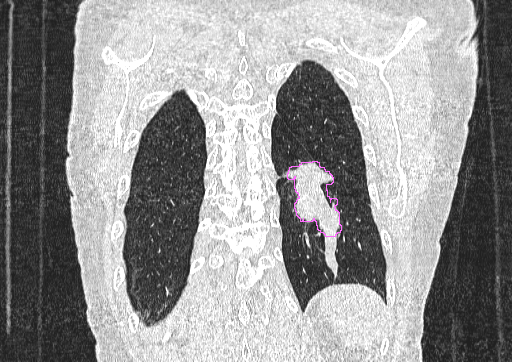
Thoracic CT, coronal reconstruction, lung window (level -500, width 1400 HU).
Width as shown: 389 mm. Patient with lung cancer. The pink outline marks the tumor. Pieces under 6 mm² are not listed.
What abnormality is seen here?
This plane shows a solid mass within the left lung, with aerated lung around it, about 62 x 38 mm. In keeping with the known lung cancer.